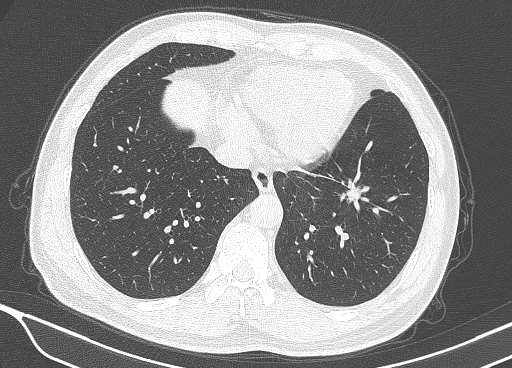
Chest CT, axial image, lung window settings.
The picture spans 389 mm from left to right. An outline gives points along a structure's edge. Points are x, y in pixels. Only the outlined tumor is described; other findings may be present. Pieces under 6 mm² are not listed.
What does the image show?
A solid nodule is seen in the lower left lung, surrounded by aerated lung; it measures about 25 x 24 mm here. Suspicious for primary lung cancer.
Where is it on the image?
Its edge follows (348, 179) (350, 179) (355, 186) (369, 187) (369, 189) (364, 191) (361, 195) (366, 197) (368, 201) (365, 203) (360, 200) (360, 207) (358, 209) (355, 207) (352, 200) (350, 204) (348, 204) (347, 200) (340, 199) (340, 194) (342, 192) (344, 193) (348, 189).